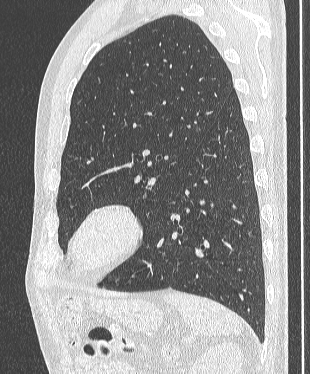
Chest CT, sagittal reformat of the left lung, lung window (level -600, width 1600 HU).
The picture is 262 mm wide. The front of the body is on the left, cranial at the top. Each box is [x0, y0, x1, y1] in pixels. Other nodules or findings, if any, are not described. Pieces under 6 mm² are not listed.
A nodule is seen within the mid left lung, with aerated lung around it, posteriorly; it measures about 10 by 7 mm here. Only the margin of the tumor lies in this plane. It lies within [193, 124, 201, 133].